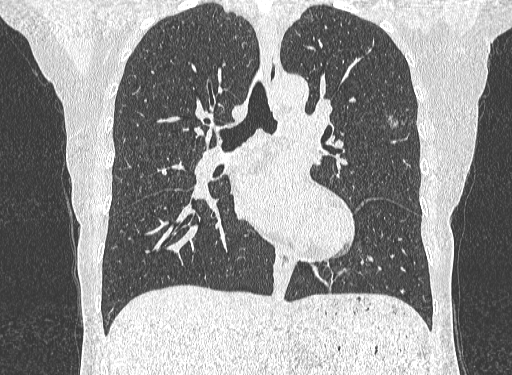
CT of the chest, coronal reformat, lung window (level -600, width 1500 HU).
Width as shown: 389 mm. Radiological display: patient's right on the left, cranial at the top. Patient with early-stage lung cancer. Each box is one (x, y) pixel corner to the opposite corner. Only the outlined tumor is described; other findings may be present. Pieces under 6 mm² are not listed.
Description: Nodule within the left lung, with aerated lung around it, about 15 by 10 mm in this plane. It lies within (388, 112) to (398, 129).
Summary: In keeping with the known early-stage lung cancer.